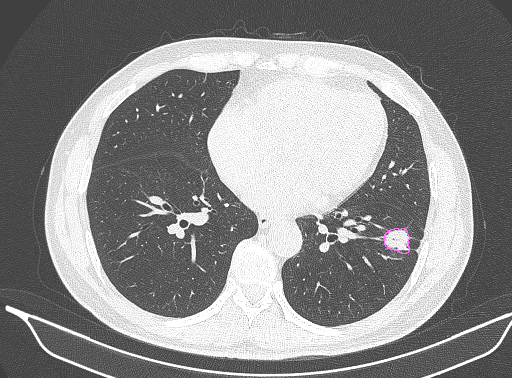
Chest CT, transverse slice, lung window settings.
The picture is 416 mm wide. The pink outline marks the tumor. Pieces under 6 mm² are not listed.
Solid nodule in the left lung, surrounded by aerated lung, about 23 x 20 mm in this plane. Suspicious for primary lung cancer.